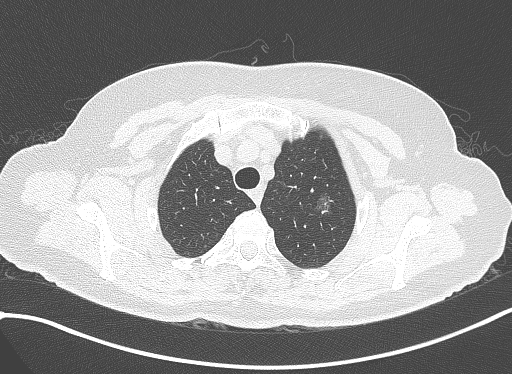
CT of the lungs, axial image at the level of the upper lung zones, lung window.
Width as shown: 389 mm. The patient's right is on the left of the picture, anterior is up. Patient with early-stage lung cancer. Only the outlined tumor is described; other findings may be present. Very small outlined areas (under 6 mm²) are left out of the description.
Description: There is a pure ground-glass nodule within the upper left lung, with aerated lung around it, measuring about 1.6 x 1.2 cm on this slice.
IMPRESSION: In keeping with the known early-stage lung cancer.